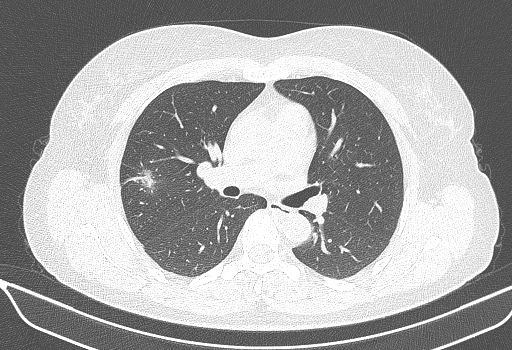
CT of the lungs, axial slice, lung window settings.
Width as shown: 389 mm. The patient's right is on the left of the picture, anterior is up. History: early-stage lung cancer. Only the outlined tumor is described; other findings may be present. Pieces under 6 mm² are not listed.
On this image: Nodule in the mid right lung, surrounded by aerated lung, about 19 by 16 mm in this plane.
Conclusion: In keeping with the known early-stage lung cancer.